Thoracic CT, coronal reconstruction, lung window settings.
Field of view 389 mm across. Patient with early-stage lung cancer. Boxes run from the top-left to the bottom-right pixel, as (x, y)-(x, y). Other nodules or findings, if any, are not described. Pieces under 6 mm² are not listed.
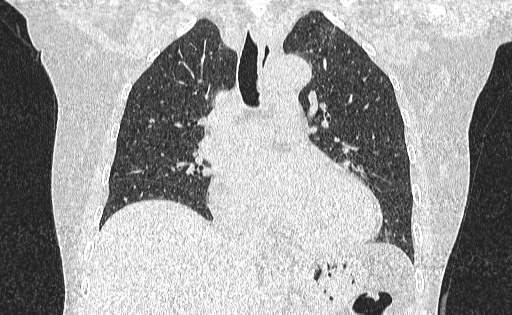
Findings: There is a nodule in the upper left lung, surrounded by aerated lung, measuring about 7 x 7 mm on this plane. This plane passes near the tumor's edge. Position: (327, 30)-(335, 36).